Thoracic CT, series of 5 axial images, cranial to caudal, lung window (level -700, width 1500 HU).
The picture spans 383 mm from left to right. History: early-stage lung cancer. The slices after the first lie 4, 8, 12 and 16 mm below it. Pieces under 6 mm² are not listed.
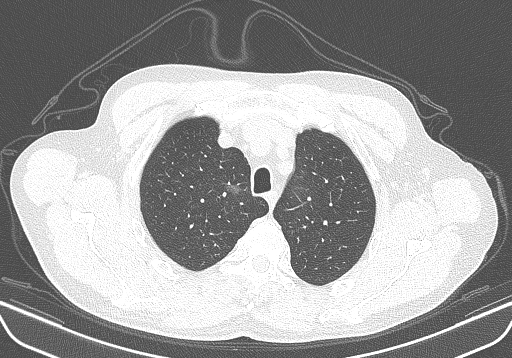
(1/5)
A nodule is seen within the upper right lung; it measures about 23 x 14 mm here.
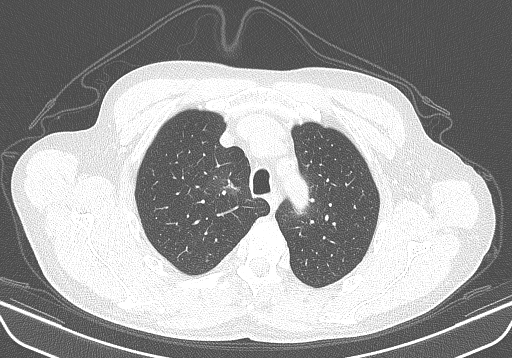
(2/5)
It measures about 29 by 17 mm on this slice.
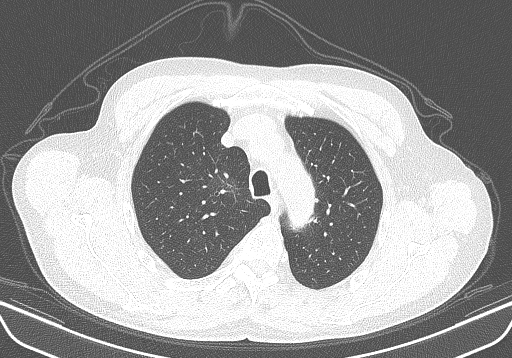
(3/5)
At this level it is about 26 x 22 mm.
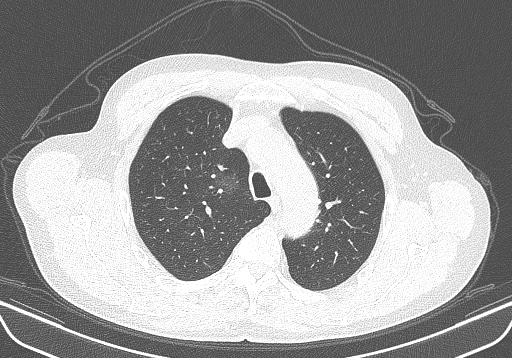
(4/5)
The pure ground-glass nodule measures about 22 x 16 mm here.
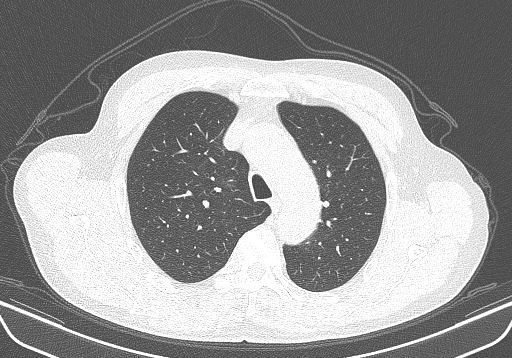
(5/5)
The nodule measures about 1.5 x 1.2 cm here. This slice lies near the lower end of the tumor.
Impression: Ground-glass nodule measuring 26 by 22 mm on its widest slice and 25 mm from top to bottom, volume about 4.2 mL. This is the known early-stage lung cancer.